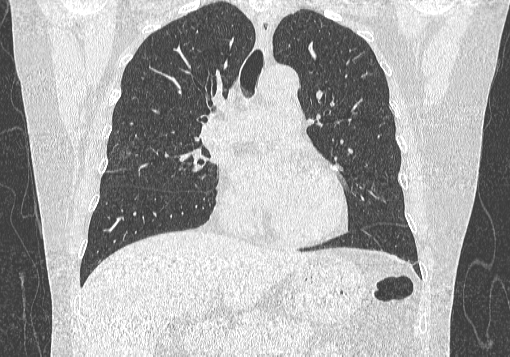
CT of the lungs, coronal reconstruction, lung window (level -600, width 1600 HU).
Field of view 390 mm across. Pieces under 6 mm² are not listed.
There is a nodule within the mid right lung, with aerated lung around it, measuring about 20 x 12 mm on this plane. Suspicious for primary lung cancer.